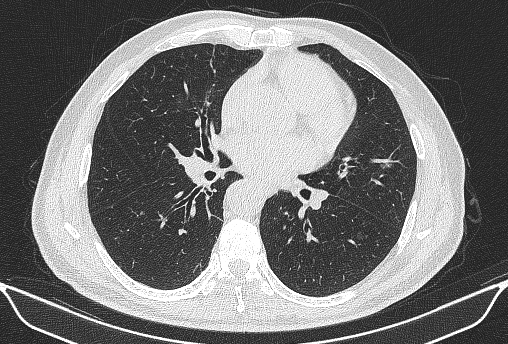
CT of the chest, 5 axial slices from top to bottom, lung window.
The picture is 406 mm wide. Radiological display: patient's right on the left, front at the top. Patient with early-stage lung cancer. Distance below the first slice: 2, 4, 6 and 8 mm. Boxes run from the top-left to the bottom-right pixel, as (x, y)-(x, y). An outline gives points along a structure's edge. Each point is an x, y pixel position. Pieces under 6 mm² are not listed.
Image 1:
Nodule in the mid left lung, surrounded by aerated lung, about 13 x 8 mm in this plane. Its edge follows (389, 157) (391, 160) (394, 160) (393, 165) (392, 160) (390, 166) (384, 169) (381, 168) (380, 166) (381, 163) (384, 160) (388, 160).
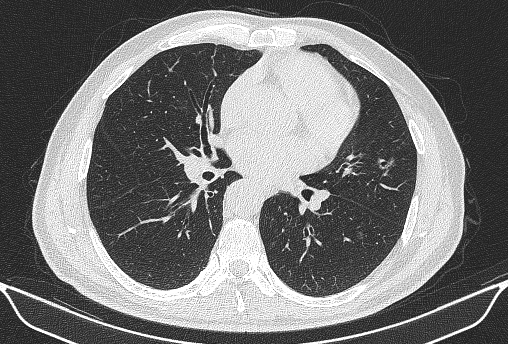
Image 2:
At this level it is about 14 x 10 mm. Position: (380, 156)-(396, 168).
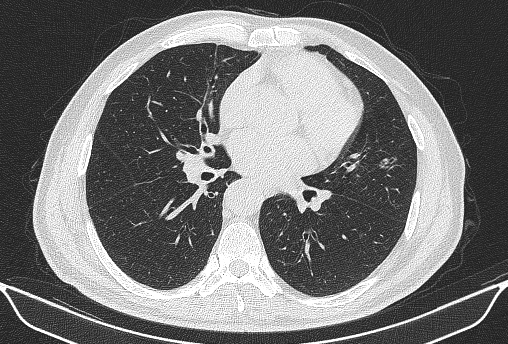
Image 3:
The nodule measures about 16 x 11 mm here. Location on the image: (379, 156)-(396, 169).
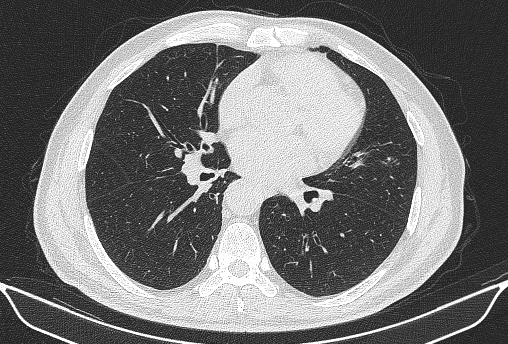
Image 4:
The nodule measures about 15 by 9 mm here. It lies within (382, 156)-(400, 166).
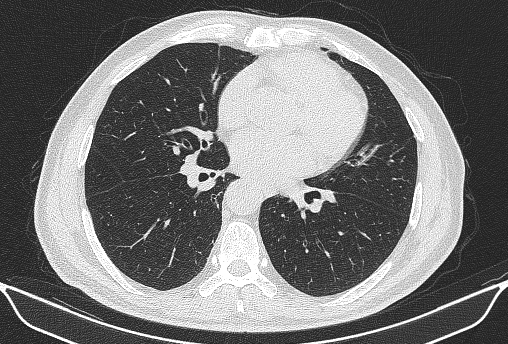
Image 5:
Nodule in the left lung, surrounded by aerated lung, about 8 by 6 mm in this plane. This slice lies near the lower end of the tumor. Its edge follows (390, 156) (390, 158) (392, 160) (394, 160) (392, 160) (391, 164) (390, 163) (389, 165) (388, 162) (387, 165) (386, 162).
Summary: The nodule measures 16 by 11 mm at its widest and spans 13 mm craniocaudally. This is the known early-stage lung cancer.